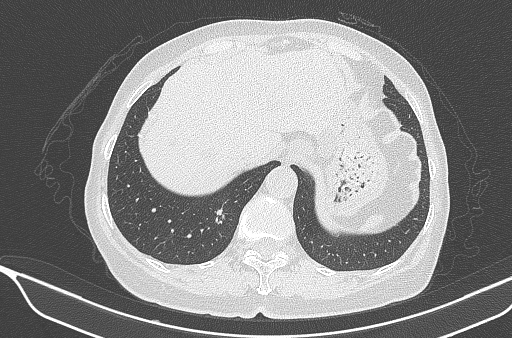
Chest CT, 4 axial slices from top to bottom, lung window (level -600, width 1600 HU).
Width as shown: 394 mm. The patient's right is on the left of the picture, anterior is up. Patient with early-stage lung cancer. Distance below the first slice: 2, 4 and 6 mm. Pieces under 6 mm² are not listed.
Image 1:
This slice shows a nodule within the lower right lung, posteriorly, about 18 by 9 mm.
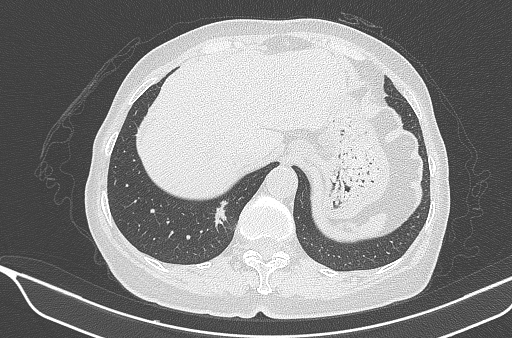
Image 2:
It measures about 2.0 x 1.0 cm on this slice.
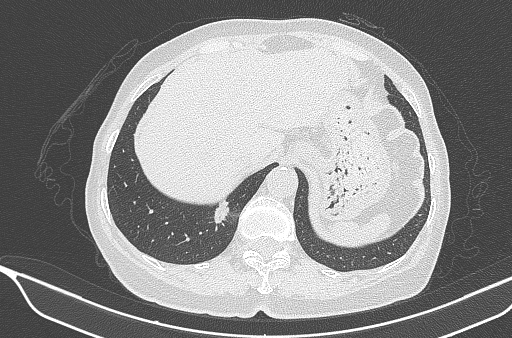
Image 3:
Solid nodule within the lower right lung, about 19 by 11 mm in this plane.
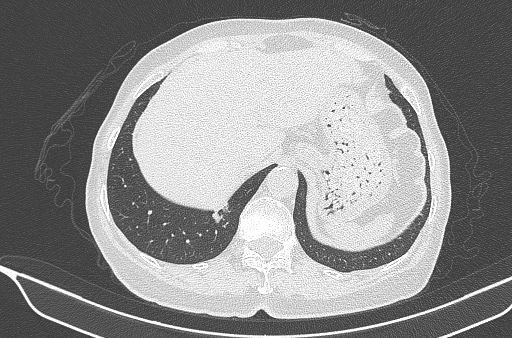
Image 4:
There is a nodule in the lower right lung, measuring about 17 by 10 mm on this slice.
Summary: Solid nodule measuring 19 by 11 mm on its widest slice and 11 mm from top to bottom, volume about 0.96 mL. In keeping with the known early-stage lung cancer.